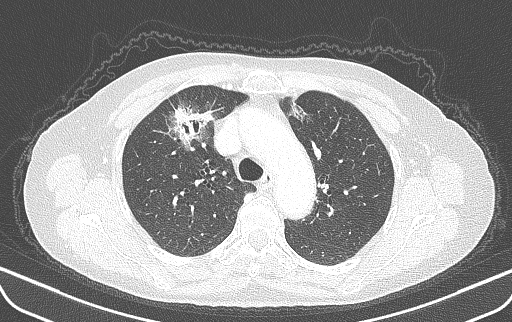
Thoracic CT, axial slice, lung window.
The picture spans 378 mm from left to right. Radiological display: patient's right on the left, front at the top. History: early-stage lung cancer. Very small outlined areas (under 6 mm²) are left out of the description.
Findings: There is a mass in the upper right lung, surrounded by aerated lung, anteriorly, measuring about 3.5 x 3.3 cm on this slice.
IMPRESSION: This is the known early-stage lung cancer.